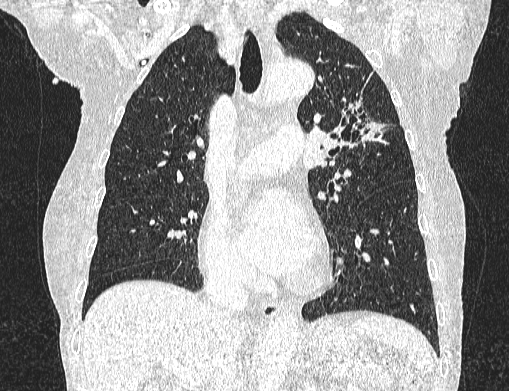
Thoracic CT, coronal reformat, lung window (level -500, width 1400 HU).
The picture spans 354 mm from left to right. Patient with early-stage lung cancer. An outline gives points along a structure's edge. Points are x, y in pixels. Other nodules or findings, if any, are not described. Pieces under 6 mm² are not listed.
{"findings": "Mass in the mid left lung, surrounded by aerated lung, about 3.2 x 3.0 cm in this plane.", "position": "Its outline runs through 347,104 363,106 365,111 370,115 370,120 379,122 379,131 373,140 367,140 363,144 356,143 353,147 341,143 342,139 345,139 346,137 339,136 336,131 336,125 339,121 343,120 343,109.", "impression": "In keeping with the known early-stage lung cancer."}